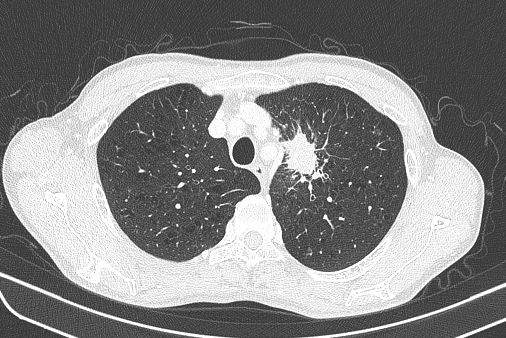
Chest CT, axial image, lung window settings.
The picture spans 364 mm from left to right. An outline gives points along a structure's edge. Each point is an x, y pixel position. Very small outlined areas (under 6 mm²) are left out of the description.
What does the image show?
Mass in the upper left lung, about 3.8 x 2.6 cm in this plane. Primary lung cancer should be considered.
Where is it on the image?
Outline: 295,131 299,131 304,134 308,139 311,140 314,139 317,142 316,147 318,151 318,163 316,165 317,169 314,175 307,182 295,178 292,174 292,171 286,165 286,155 284,150 285,142.